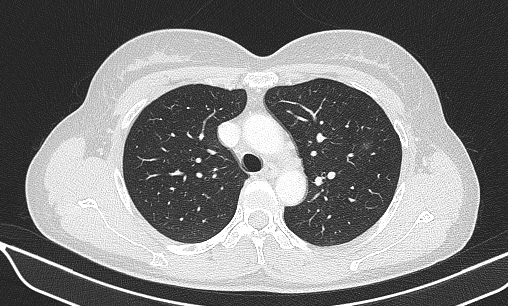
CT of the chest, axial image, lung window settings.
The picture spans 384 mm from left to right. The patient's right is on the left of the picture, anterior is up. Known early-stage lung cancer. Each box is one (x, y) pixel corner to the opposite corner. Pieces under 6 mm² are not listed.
FINDINGS: This slice shows a nodule within the left lung, with aerated lung around it, about 10 by 7 mm. The tumor is larger on the slices below. Location on the image: (360, 140) to (372, 148).